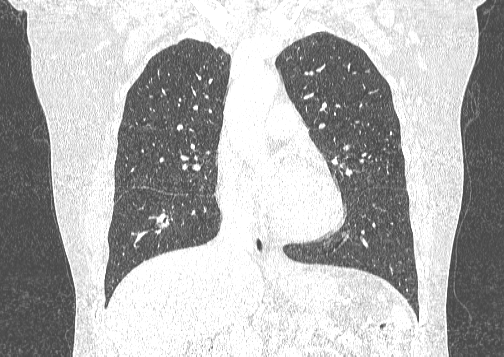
CT of the lungs, coronal reformat, lung window.
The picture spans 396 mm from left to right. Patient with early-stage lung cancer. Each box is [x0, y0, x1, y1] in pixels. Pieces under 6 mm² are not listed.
- Findings: This plane shows a nodule within the lower right lung, with aerated lung around it, about 14 by 12 mm. This plane passes near the tumor's edge.
- Position: [155, 213, 169, 226].